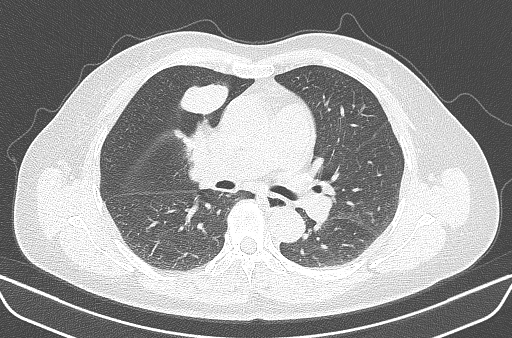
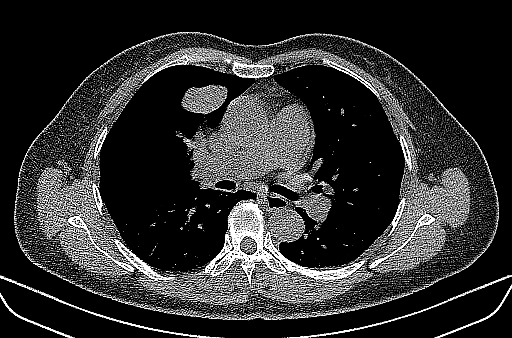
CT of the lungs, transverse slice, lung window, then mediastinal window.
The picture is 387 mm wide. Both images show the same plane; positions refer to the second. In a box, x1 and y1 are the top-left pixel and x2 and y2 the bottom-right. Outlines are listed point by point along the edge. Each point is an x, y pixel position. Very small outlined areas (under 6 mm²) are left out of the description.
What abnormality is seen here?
The outlined tumor is cut in three separate parts on this slice. The tumor lies in the mid right lung, toward the front. Part 1 measures about 3.8 x 2.4 cm. Part 2 measures about 12 x 11 mm. Part 3 measures about 18 x 7 mm. Primary lung cancer should be considered.
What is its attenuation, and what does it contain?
The largest has a median density of about 45 HU.
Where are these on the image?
Part 1. Position: x1=180 y1=84 x2=227 y2=114. Part 2. Its outline runs through 204,118 207,120 207,123 210,126 206,127 205,133 203,133 200,129 196,130 198,127 197,124 199,123 201,124. Part 3. Outline: 174,130 181,131 180,132 185,135 188,139 196,132 193,139 184,139 183,137 180,138 177,136 174,133 175,131.